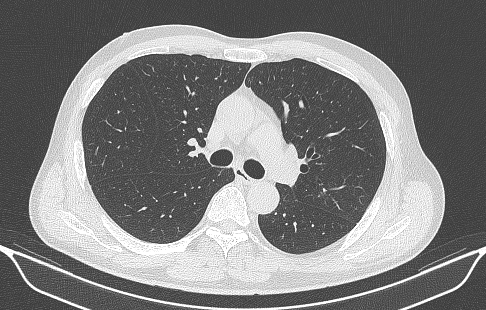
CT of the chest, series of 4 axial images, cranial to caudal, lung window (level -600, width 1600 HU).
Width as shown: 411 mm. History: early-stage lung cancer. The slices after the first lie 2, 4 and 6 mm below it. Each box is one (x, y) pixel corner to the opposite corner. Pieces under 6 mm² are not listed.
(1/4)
Nodule within the left lung, with aerated lung around it, toward the back, about 13 x 10 mm in this plane. Its bounding box is (317, 190) to (330, 202).
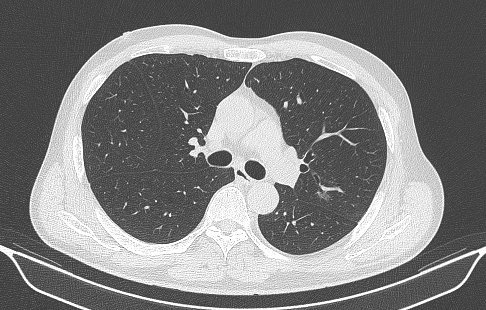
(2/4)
There is a nodule within the mid left lung, with aerated lung around it, toward the back, measuring about 1.3 x 1.0 cm on this slice. It lies within (317, 190) to (330, 202).
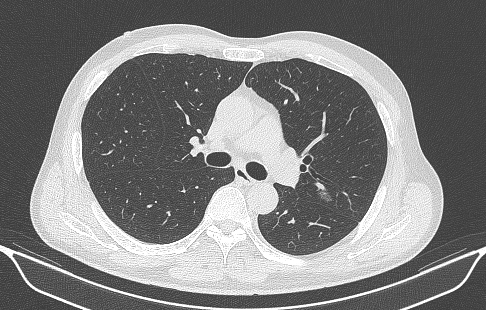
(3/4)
The nodule measures about 14 by 12 mm here. It lies within (318, 189) to (333, 202).
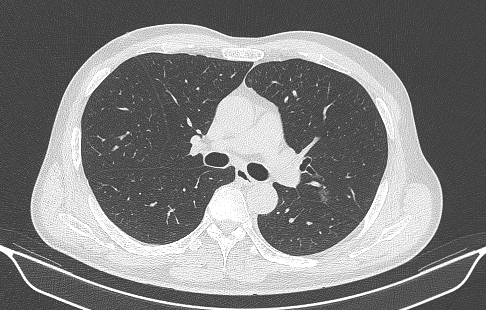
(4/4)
The nodule measures about 1.4 x 1.1 cm here. Its bounding box is (318, 189) to (331, 202).
Summary: The nodule measures 14 x 12 mm at its widest and spans 15 mm craniocaudally. In keeping with the known early-stage lung cancer.